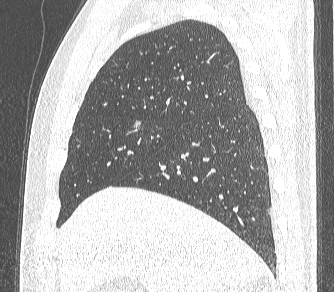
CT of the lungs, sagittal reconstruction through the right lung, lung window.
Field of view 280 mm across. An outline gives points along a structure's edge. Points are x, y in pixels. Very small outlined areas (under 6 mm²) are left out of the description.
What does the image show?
This plane shows a nodule in the mid right lung, surrounded by aerated lung, about 11 x 8 mm. Concerning for primary lung cancer.
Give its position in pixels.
Its outline runs through 138,119 141,119 143,121 143,123 141,124 141,127 135,128 133,127 133,124.